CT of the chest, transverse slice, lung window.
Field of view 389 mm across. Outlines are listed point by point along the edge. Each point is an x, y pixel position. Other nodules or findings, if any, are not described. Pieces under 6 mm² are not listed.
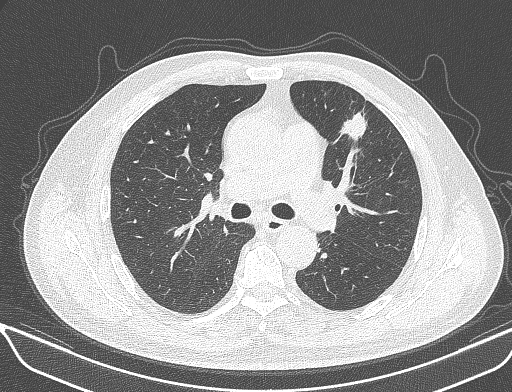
{"findings": "A solid nodule is seen in the mid left lung, surrounded by aerated lung, anteriorly; it measures about 21 x 17 mm here.", "position": "Its outline runs through 359,113 366,120 365,131 358,137 351,137 344,135 342,132 344,123 354,114.", "impression": "Primary lung cancer should be considered."}